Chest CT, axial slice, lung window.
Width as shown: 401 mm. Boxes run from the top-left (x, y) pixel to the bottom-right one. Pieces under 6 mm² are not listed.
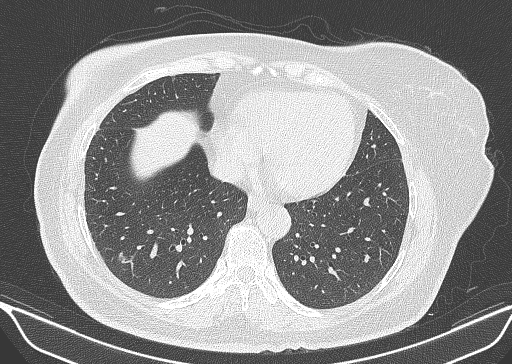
On this image: Nodule within the lower right lung, with aerated lung around it, toward the back, about 13 by 10 mm in this plane. Location on the image: (116, 251) to (130, 264).
Summary: Concerning for primary lung cancer.